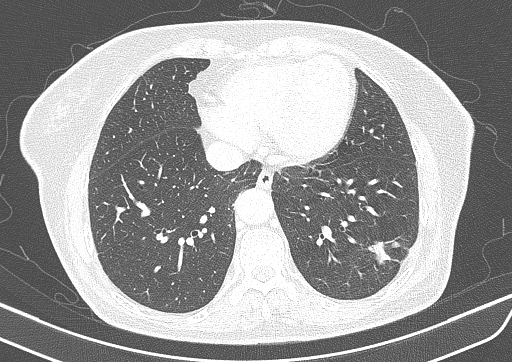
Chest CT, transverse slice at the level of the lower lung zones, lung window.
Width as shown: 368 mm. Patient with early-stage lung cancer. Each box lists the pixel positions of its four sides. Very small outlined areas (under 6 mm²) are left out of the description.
There is a solid nodule within the lower left lung, with aerated lung around it, posteriorly, measuring about 27 x 18 mm on this slice. Position: left=368, top=240, right=404, bottom=264. In keeping with the known early-stage lung cancer.